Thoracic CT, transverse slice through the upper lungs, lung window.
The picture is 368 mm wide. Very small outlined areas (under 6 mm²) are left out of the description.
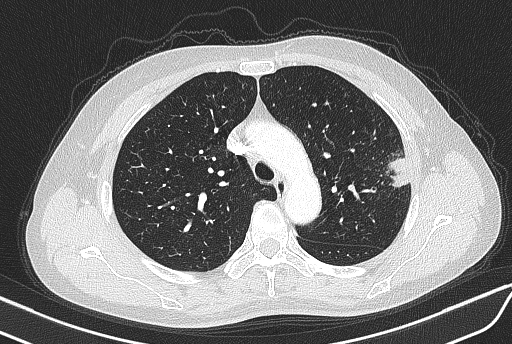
- Findings: This slice shows a lesion in the upper left lung, about 22 x 19 mm. The tumor is larger on the slices below.